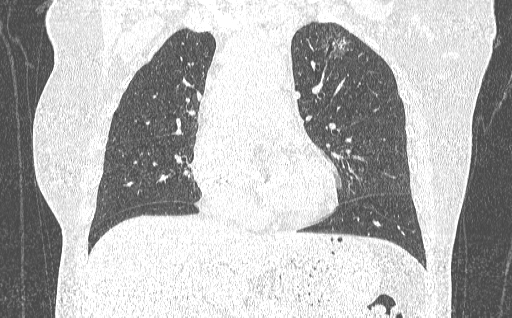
Chest CT, coronal reformat, lung window settings.
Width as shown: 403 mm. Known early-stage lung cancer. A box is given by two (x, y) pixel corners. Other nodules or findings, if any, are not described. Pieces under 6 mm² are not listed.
On this image: Nodule in the upper left lung, surrounded by aerated lung, about 22 x 20 mm in this plane. It lies within (323, 30)-(347, 54).
Impression: In keeping with the known early-stage lung cancer.